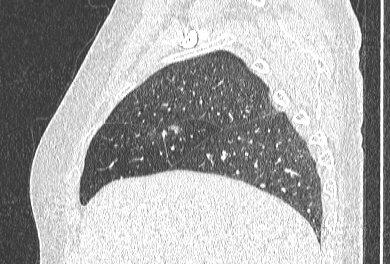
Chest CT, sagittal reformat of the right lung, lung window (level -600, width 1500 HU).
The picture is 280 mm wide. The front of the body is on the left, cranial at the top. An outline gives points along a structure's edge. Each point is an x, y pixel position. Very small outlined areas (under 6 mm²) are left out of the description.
Findings: Lesion within the mid right lung, with aerated lung around it, about 17 by 10 mm in this plane. Only the margin of the tumor lies in this plane. Outline: 176,125 181,131 180,134 177,131 175,133 173,131 171,133 168,131 166,135 163,135 161,137 158,132 159,129 173,128.